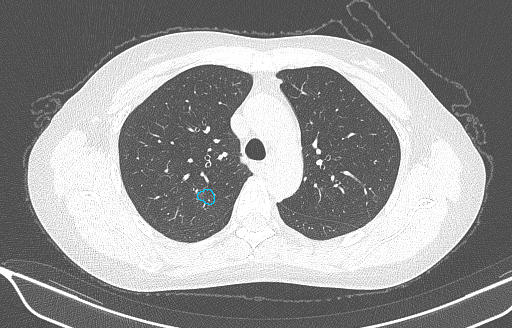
CT of the lungs, transverse slice, lung window.
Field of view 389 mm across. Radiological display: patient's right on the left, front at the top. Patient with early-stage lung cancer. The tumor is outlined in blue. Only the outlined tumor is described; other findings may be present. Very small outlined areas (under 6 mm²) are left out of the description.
A nodule is seen within the right lung, toward the back; it measures about 13 by 10 mm here. This slice lies near the upper end of the tumor.